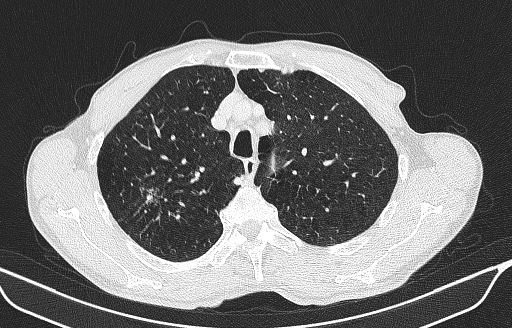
Thoracic CT, transverse slice through the upper lungs, lung window.
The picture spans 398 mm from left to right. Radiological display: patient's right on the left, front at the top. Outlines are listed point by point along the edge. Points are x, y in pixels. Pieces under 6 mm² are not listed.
Findings: This slice shows a nodule within the upper right lung, with aerated lung around it, about 14 x 13 mm. This slice lies near the lower end of the tumor. Its outline runs through (155, 188) (158, 190) (157, 192) (158, 199) (155, 202) (151, 203) (144, 196) (145, 194) (143, 191) (145, 189) (148, 191) (150, 189) (152, 190).